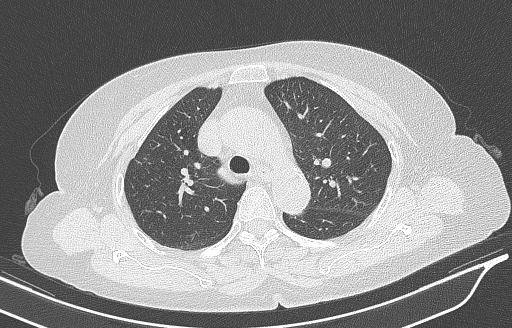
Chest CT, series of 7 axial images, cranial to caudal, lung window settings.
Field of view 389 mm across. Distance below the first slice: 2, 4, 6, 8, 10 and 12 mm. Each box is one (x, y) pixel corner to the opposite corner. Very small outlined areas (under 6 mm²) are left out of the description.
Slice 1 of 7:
There is a nodule in the right lung, surrounded by aerated lung, measuring about 1.3 x 1.1 cm on this slice. The tumor is larger on the slices below. Its bounding box is (135, 155) to (150, 168).
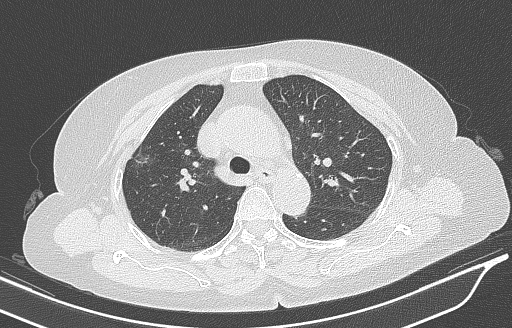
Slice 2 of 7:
At this level it is about 14 by 12 mm. It lies within (134, 154) to (151, 169).
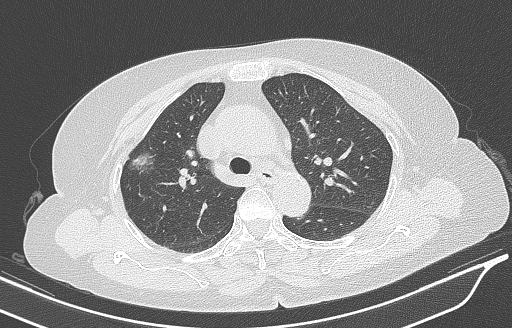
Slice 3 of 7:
The nodule measures about 21 by 17 mm here.
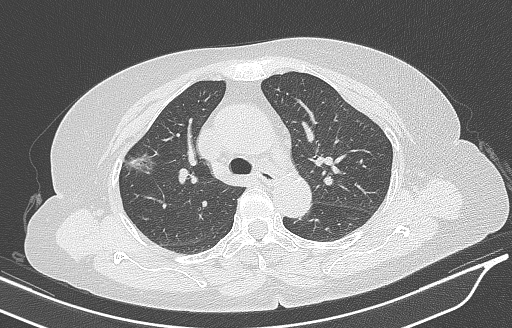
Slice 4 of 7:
At this level it is about 22 by 18 mm.
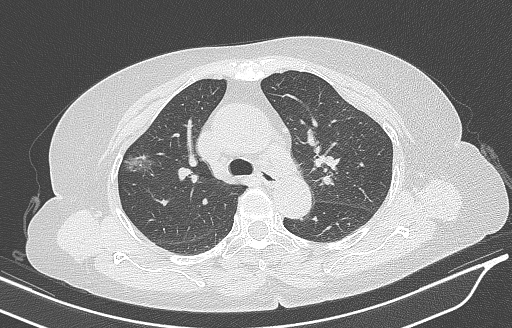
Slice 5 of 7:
It measures about 2.3 x 1.6 cm on this slice.
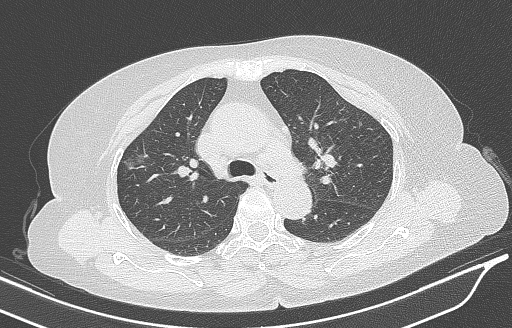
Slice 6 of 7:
The nodule measures about 22 by 15 mm here.
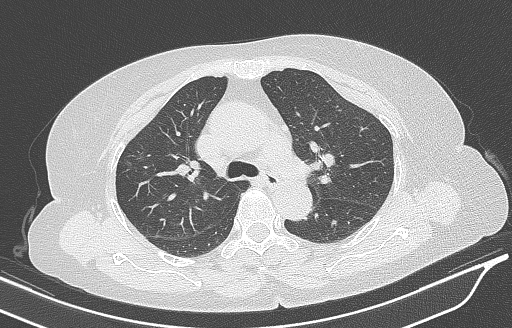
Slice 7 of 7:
This slice shows a nodule within the mid right lung, with aerated lung around it, about 1.8 x 1.2 cm.
Impression: The nodule measures 2.3 x 1.6 cm at its widest and spans 14 mm craniocaudally. Suspicious for primary lung cancer.